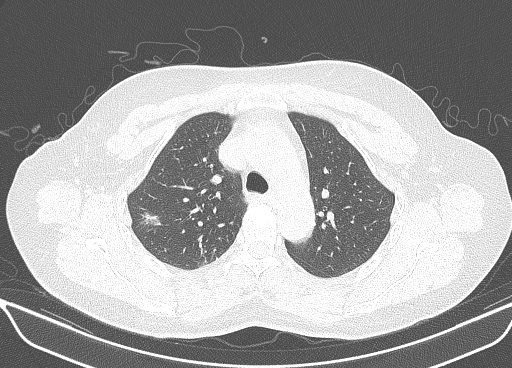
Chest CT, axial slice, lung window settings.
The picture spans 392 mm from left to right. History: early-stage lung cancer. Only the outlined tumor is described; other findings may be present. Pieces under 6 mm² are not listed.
There is a nodule within the upper right lung, with aerated lung around it, measuring about 17 x 14 mm on this slice. In keeping with the known early-stage lung cancer.